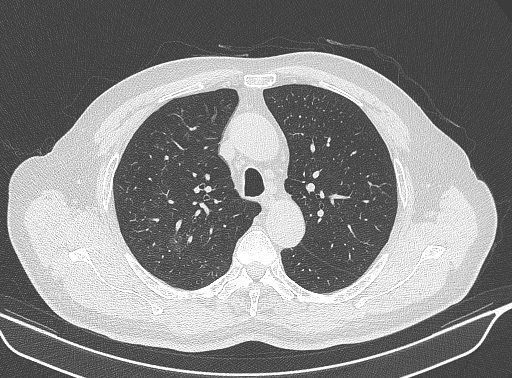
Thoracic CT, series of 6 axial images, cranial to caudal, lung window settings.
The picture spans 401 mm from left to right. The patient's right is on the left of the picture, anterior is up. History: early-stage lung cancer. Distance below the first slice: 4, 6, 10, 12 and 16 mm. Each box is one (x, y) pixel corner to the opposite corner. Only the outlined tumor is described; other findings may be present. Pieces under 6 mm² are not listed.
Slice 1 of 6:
There is a nodule in the upper right lung, surrounded by aerated lung, posteriorly, measuring about 13 by 12 mm on this slice. Its bounding box is (170, 233) to (184, 247).
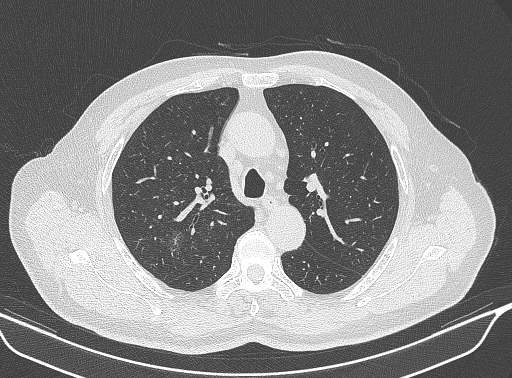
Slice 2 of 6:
The nodule measures about 19 by 12 mm here. Location on the image: (169, 232) to (184, 255).
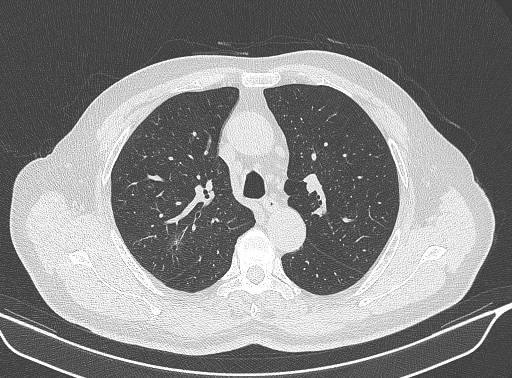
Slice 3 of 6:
There is a nodule within the right lung, with aerated lung around it, posteriorly, measuring about 20 by 15 mm on this slice. It lies within (166, 233) to (184, 257).
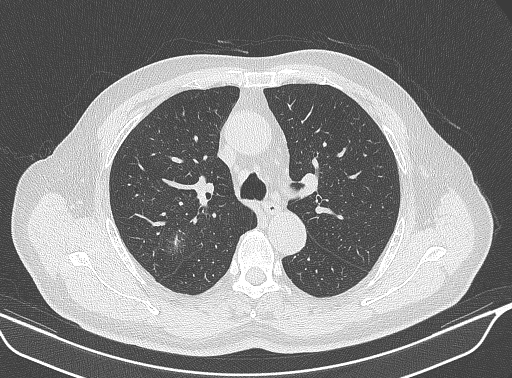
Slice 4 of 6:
At this level it is about 21 x 17 mm. Position: (166, 232) to (185, 256).
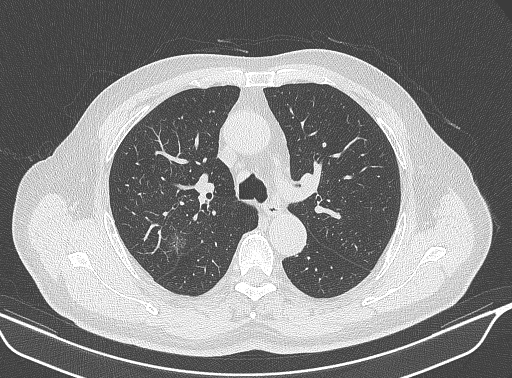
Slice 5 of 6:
The nodule measures about 2.0 x 1.6 cm here. Position: (167, 233) to (184, 255).
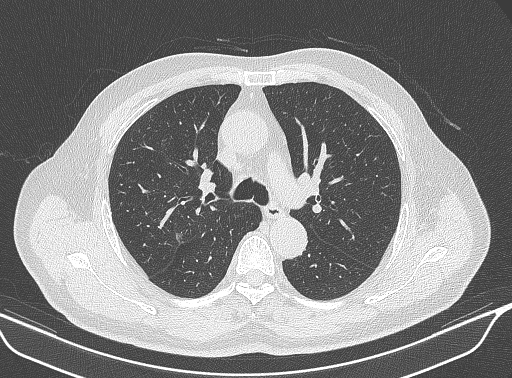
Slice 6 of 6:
At this level it is about 10 by 10 mm. This slice lies near the lower end of the tumor. It lies within (173, 233) to (183, 244).
Conclusion: The nodule measures 2.1 x 1.7 cm at its widest and spans 18 mm craniocaudally. This is the known early-stage lung cancer.